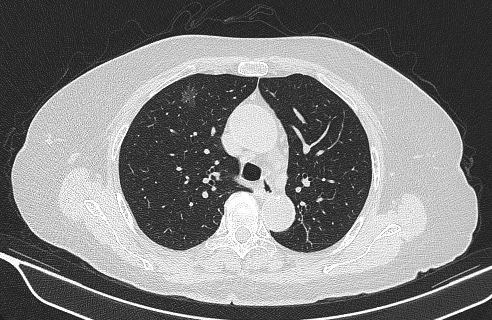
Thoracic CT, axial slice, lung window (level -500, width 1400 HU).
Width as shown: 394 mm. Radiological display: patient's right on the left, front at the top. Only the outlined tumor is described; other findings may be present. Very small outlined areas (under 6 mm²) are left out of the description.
{"findings": "Pure ground-glass nodule in the right lung, surrounded by aerated lung, anteriorly, about 1.7 x 1.6 cm in this plane.", "impression": "Concerning for primary lung cancer."}